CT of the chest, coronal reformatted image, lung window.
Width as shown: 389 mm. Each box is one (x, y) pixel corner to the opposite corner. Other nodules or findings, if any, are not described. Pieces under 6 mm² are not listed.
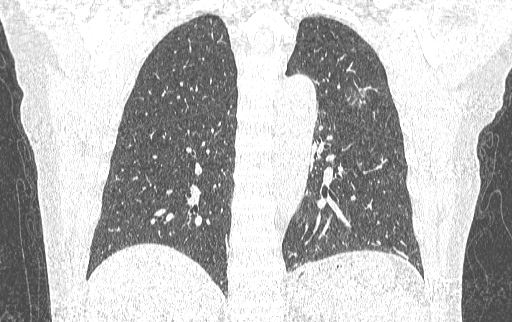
- Findings: Nodule in the left lung, surrounded by aerated lung, about 1.9 x 1.7 cm in this plane.
- Position: Its bounding box is (349, 88) to (370, 108).
- Impression: Concerning for primary lung cancer.